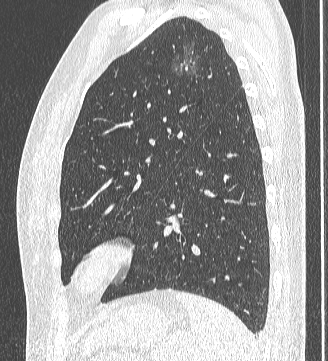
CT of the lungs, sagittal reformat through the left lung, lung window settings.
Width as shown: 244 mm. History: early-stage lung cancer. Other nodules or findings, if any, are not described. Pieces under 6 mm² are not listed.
Findings: This plane shows a nodule within the upper left lung, with aerated lung around it, about 31 x 27 mm.
Impression: This is the known early-stage lung cancer.